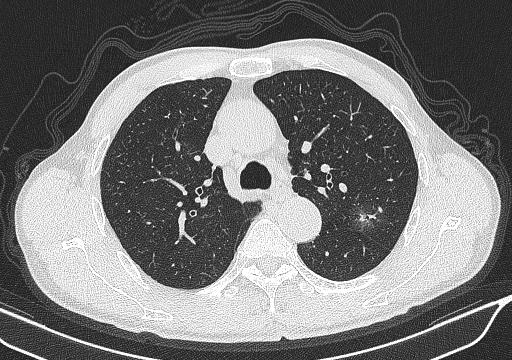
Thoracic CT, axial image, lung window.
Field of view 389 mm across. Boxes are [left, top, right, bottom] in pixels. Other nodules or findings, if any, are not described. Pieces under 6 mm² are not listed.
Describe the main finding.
This slice shows a mass in the left lung, surrounded by aerated lung, about 3.3 x 2.2 cm. Suspicious for primary lung cancer.
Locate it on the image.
Location on the image: [349, 206, 391, 233].